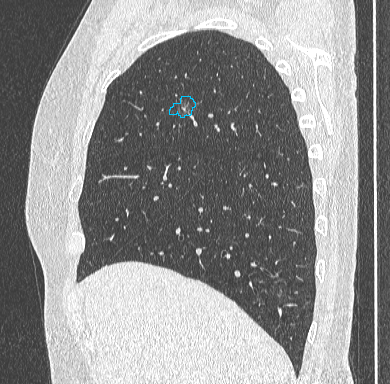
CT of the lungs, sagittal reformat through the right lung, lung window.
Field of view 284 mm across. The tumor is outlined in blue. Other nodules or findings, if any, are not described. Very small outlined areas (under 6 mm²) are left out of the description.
Findings: This plane shows a pure ground-glass nodule in the right lung, surrounded by aerated lung, about 20 by 14 mm.
Conclusion: Suspicious for primary lung cancer.